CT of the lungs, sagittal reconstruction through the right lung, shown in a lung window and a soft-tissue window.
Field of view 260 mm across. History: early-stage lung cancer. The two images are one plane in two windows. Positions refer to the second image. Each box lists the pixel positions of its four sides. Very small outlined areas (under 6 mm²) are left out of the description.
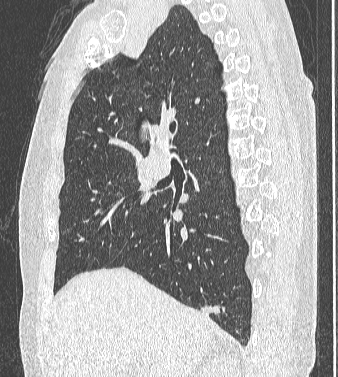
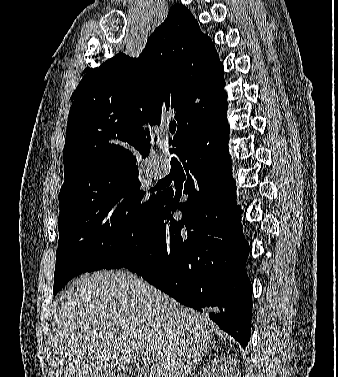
FINDINGS: Solid nodule within the lower right lung, about 18 x 9 mm in this plane. Location on the image: left=201, top=304, right=224, bottom=313.
IMPRESSION: In keeping with the known early-stage lung cancer.